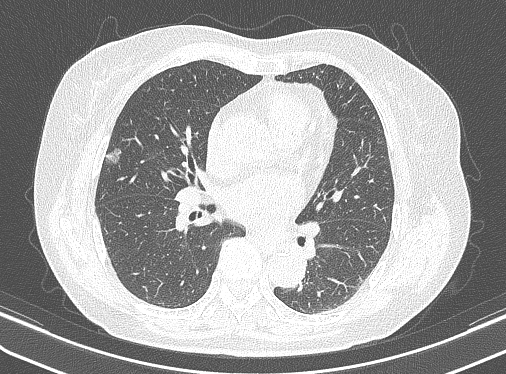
Thoracic CT, axial image, lung window settings.
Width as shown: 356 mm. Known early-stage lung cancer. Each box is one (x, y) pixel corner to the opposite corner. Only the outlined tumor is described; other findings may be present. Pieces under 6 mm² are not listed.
On this image: There is a nodule within the right lung, measuring about 13 by 11 mm on this slice. Its bounding box is (106, 148) to (121, 163).
Summary: In keeping with the known early-stage lung cancer.